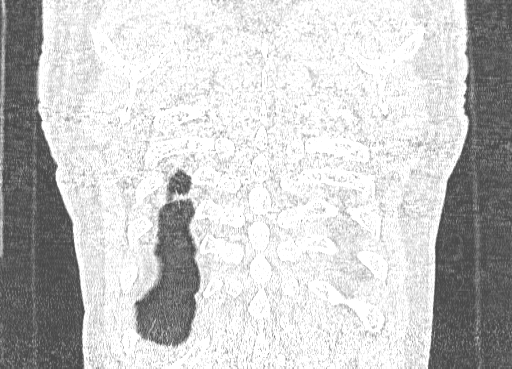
CT of the lungs, coronal reformat, lung window settings.
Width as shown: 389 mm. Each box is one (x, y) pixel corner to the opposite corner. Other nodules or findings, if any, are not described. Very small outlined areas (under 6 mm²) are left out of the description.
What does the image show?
A nodule is seen in the right lung; it measures about 5 by 3 mm here. Only the margin of the tumor lies in this plane.
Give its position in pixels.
Position: (178, 196) to (181, 202).